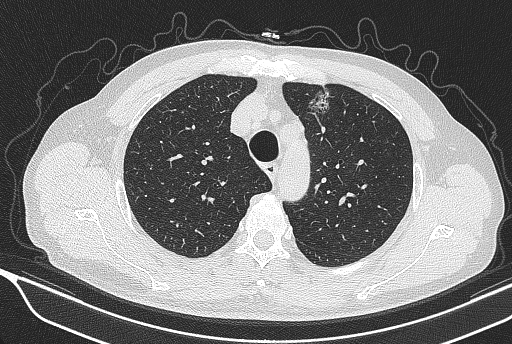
CT of the lungs, axial image through the upper lungs, lung window (level -500, width 1400 HU).
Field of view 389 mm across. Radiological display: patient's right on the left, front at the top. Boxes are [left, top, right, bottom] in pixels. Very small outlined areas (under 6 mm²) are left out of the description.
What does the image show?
There is a nodule in the upper left lung, surrounded by aerated lung, anteriorly, measuring about 22 by 18 mm on this slice. Concerning for primary lung cancer.
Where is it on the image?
It lies within [308, 87, 331, 113].